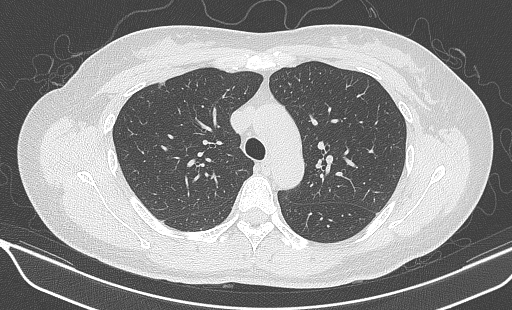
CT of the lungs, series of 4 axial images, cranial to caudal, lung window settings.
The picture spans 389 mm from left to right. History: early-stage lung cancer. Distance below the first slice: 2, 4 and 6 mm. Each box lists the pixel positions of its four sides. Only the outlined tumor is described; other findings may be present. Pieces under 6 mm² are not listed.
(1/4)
A nodule is seen in the right lung, toward the front; it measures about 12 by 9 mm here. Position: left=159, top=81, right=171, bottom=94.
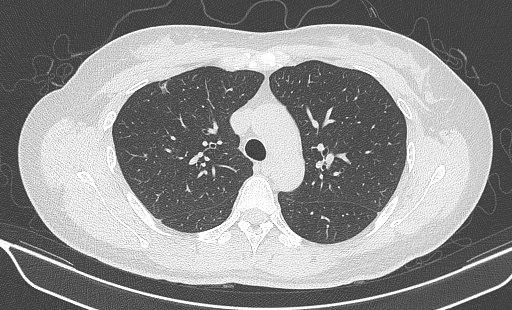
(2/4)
The nodule measures about 1.5 x 1.0 cm here. It lies within left=159, top=77, right=171, bottom=95.
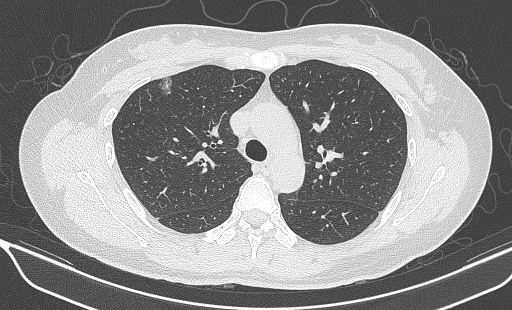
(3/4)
It measures about 1.4 x 1.1 cm on this slice. Position: left=159, top=76, right=172, bottom=94.
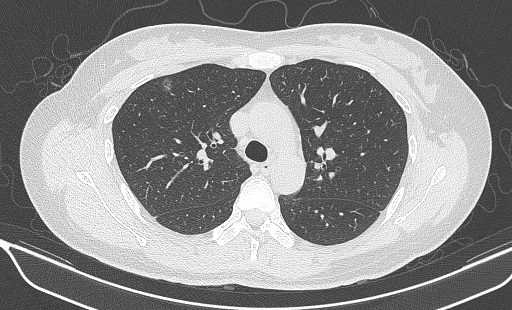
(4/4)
There is a nodule within the right lung, with aerated lung around it, anteriorly, measuring about 14 by 10 mm on this slice. Location on the image: left=160, top=77, right=172, bottom=95.
Impression: The nodule measures 14 x 11 mm at its widest and spans 12 mm craniocaudally. This is the known early-stage lung cancer.